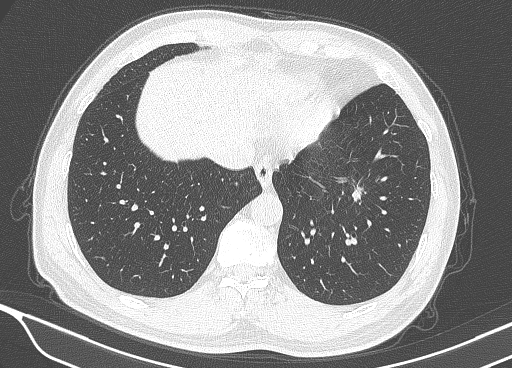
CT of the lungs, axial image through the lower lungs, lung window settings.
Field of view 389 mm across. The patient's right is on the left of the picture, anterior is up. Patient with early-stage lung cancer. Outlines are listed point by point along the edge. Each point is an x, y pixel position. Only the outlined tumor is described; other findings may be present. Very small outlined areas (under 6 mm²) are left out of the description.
{"findings": "A nodule is seen within the lower left lung, with aerated lung around it; it measures about 13 x 9 mm here. This slice lies near the lower end of the tumor.", "position": "Its outline runs through 359,185 361,188 363,186 363,193 359,194 361,198 356,201 352,194 356,189 354,188."}